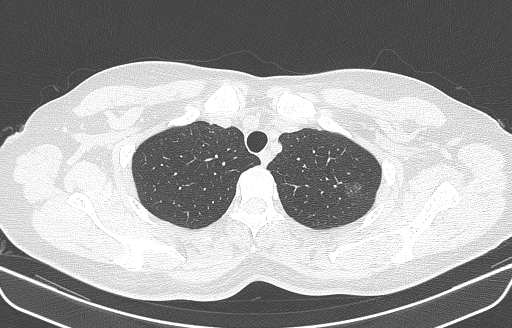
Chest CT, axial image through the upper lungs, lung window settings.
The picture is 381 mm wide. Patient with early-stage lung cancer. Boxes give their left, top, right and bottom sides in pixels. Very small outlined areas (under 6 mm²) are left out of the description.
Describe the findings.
A nodule is seen in the upper left lung, surrounded by aerated lung; it measures about 14 x 13 mm here. This slice lies near the upper end of the tumor.
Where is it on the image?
It lies within left=345, top=182, right=360, bottom=198.